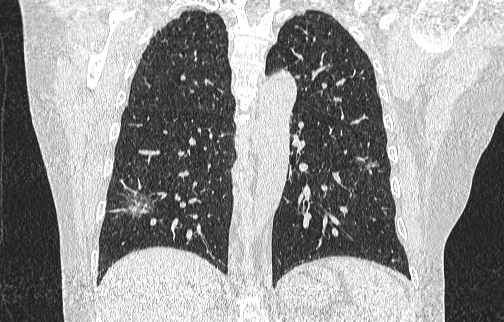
Thoracic CT, coronal reconstruction, lung window (level -500, width 1400 HU).
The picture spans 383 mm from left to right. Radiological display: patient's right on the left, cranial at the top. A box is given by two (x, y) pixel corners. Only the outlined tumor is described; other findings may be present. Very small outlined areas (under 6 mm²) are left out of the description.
FINDINGS: Nodule in the lower right lung, surrounded by aerated lung, about 2.8 x 2.2 cm in this plane. Its bounding box is (121, 191)-(155, 217).
Impression: Suspicious for primary lung cancer.